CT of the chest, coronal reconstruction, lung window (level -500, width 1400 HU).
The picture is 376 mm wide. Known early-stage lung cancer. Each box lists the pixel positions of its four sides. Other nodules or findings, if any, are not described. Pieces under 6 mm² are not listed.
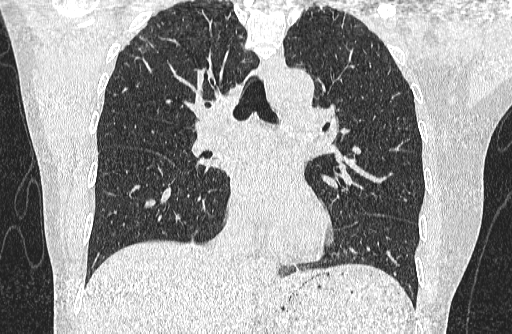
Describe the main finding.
A nodule is seen in the upper right lung, surrounded by aerated lung; it measures about 14 by 7 mm here. This is the known early-stage lung cancer.
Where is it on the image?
It lies within left=142, top=37, right=151, bottom=55.